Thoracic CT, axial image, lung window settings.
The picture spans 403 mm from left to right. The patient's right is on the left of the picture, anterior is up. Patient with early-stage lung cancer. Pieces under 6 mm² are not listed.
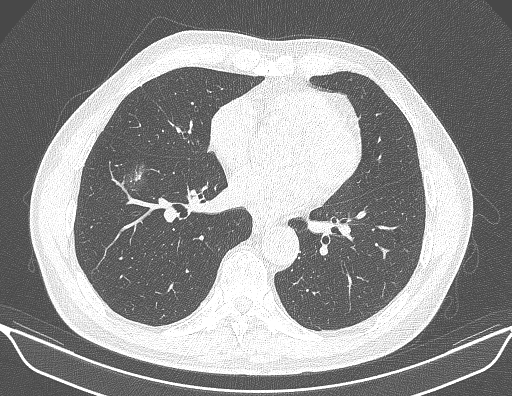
This slice shows a nodule in the right lung, surrounded by aerated lung, about 2.4 x 2.0 cm. In keeping with the known early-stage lung cancer.